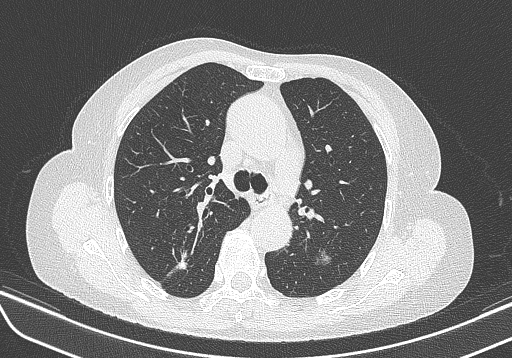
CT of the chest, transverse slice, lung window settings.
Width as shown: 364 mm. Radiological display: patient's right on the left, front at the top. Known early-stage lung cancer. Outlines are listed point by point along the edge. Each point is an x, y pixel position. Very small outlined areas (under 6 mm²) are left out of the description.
Findings: A nodule is seen in the left lung, surrounded by aerated lung, posteriorly; it measures about 15 by 13 mm here. Its edge follows (320, 248) (323, 248) (326, 251) (326, 254) (331, 259) (331, 262) (327, 267) (321, 267) (315, 264) (314, 258) (317, 256) (318, 250).
Conclusion: In keeping with the known early-stage lung cancer.